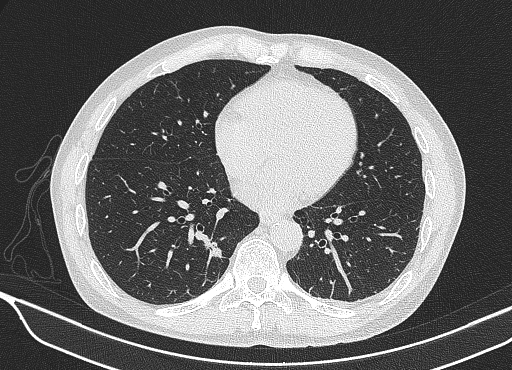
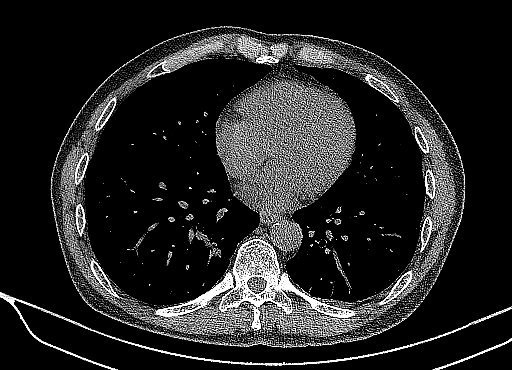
CT of the chest, axial slice through the lower lungs, shown in a lung window and a soft-tissue window.
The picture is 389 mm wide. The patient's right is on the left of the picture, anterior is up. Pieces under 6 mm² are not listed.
{"findings": "This slice shows a solid nodule in the lower right lung, posteriorly, about 17 x 11 mm.", "impression": "Primary lung cancer should be considered."}